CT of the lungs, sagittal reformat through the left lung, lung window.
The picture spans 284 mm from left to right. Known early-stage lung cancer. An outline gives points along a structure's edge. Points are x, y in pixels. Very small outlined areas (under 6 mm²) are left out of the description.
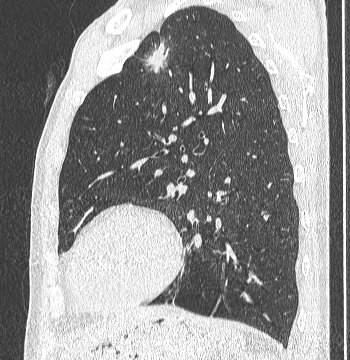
FINDINGS: A solid nodule is seen within the upper left lung, with aerated lung around it; it measures about 33 x 22 mm here. Its outline runs through 161,37 168,37 169,41 172,43 172,50 169,53 170,63 166,64 164,68 160,68 158,71 150,72 143,67 143,58 147,55 154,44 160,40.
IMPRESSION: This is the known early-stage lung cancer.